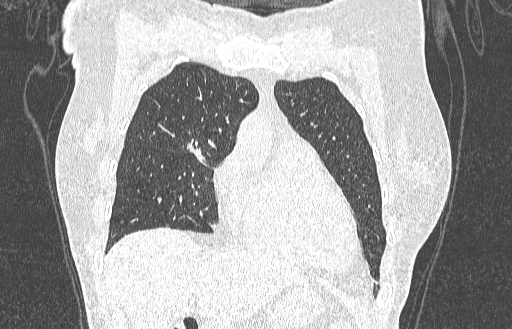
Thoracic CT, coronal reconstruction, lung window settings.
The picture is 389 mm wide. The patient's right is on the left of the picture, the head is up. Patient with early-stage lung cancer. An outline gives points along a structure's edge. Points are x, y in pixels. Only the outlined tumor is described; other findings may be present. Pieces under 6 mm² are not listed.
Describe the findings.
Nodule within the mid right lung, with aerated lung around it, about 1.5 x 1.2 cm in this plane. In keeping with the known early-stage lung cancer.
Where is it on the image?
Its outline runs through (188, 140) (198, 141) (200, 146) (200, 154) (193, 154) (189, 152) (188, 150) (186, 150) (186, 145).